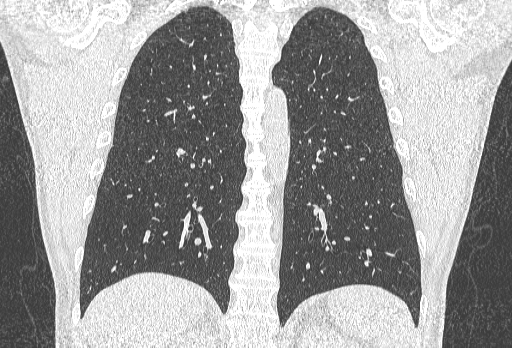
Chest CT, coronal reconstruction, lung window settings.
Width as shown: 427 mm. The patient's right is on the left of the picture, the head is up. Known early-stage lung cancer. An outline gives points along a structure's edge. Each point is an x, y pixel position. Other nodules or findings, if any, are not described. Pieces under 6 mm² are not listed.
A nodule is seen within the upper left lung, with aerated lung around it; it measures about 7 by 6 mm here. This plane passes near the tumor's edge. Outline: 311,83 315,84 315,87 312,89 308,87 308,84.